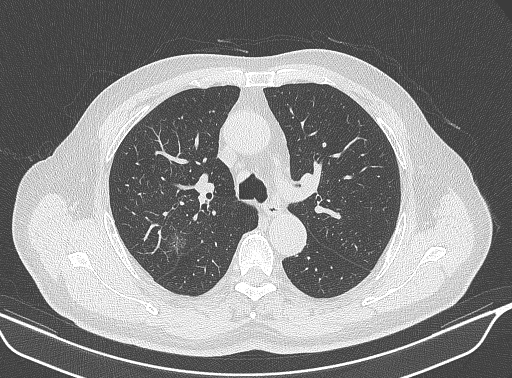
Chest CT, transverse slice, lung window settings.
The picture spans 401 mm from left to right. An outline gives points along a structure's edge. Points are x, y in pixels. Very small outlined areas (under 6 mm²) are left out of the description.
Nodule within the right lung, with aerated lung around it, toward the back, about 20 x 16 mm in this plane. Its outline runs through 173,233 178,234 184,241 183,255 179,255 177,251 175,253 173,253 171,251 169,252 167,250 168,248 167,246 170,243 168,240. Suspicious for primary lung cancer.